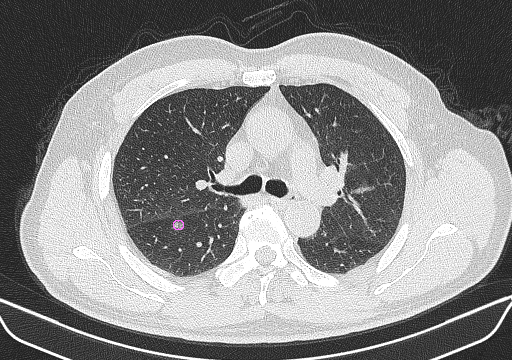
Thoracic CT, axial image, lung window (level -500, width 1400 HU).
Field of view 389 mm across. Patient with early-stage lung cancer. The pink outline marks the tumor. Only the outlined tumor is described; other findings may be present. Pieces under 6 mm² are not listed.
There is a nodule within the right lung, with aerated lung around it, toward the back, measuring about 7 by 7 mm on this slice. In keeping with the known early-stage lung cancer.